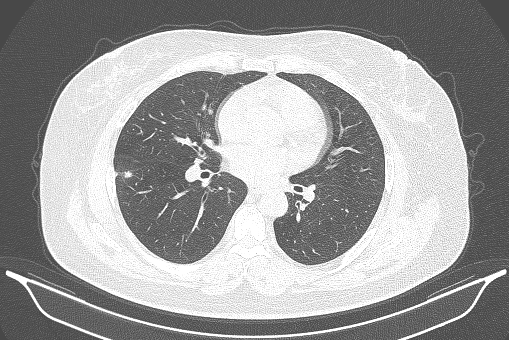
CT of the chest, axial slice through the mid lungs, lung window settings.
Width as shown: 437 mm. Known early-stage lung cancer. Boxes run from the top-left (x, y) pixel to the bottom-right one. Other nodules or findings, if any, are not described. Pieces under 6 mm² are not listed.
Findings: Nodule within the mid right lung, with aerated lung around it, about 9 x 8 mm in this plane. It lies within (122, 171) to (131, 179).
IMPRESSION: In keeping with the known early-stage lung cancer.